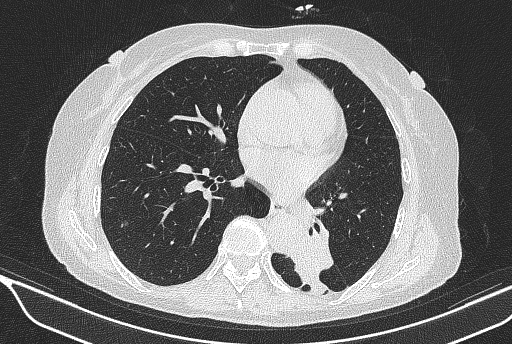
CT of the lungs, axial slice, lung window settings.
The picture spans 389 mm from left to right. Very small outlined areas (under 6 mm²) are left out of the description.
There is a solid mass in the left lung, posteriorly, measuring about 5.1 x 3.2 cm on this slice. Concerning for primary lung cancer.